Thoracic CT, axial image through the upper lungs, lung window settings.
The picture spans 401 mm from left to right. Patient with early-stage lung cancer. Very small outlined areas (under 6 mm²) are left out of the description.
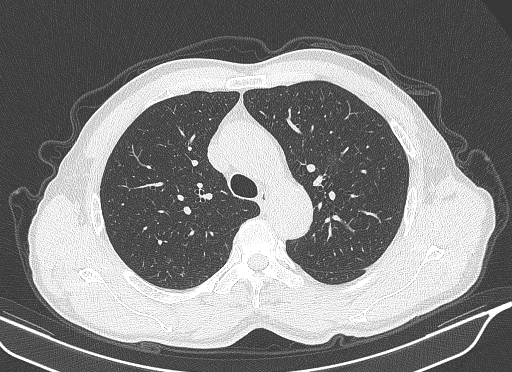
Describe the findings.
This slice shows a ground-glass nodule in the upper left lung, surrounded by aerated lung, about 1.8 x 1.4 cm. In keeping with the known early-stage lung cancer.